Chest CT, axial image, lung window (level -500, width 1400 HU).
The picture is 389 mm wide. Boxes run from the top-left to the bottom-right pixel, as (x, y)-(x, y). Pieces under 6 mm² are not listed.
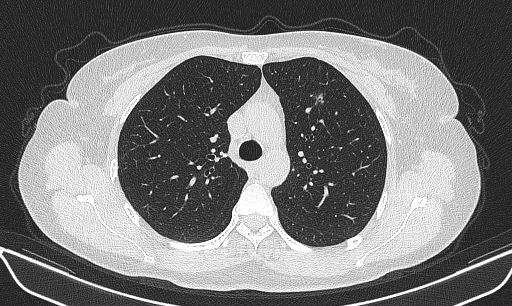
This slice shows a nodule within the left lung, with aerated lung around it, toward the front, about 11 by 10 mm. It lies within (313, 92)-(325, 105). Concerning for primary lung cancer.